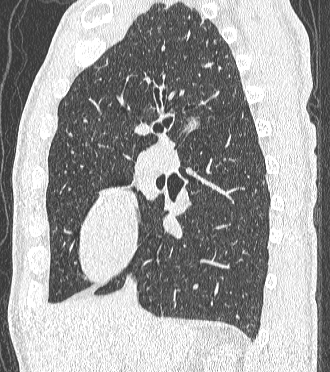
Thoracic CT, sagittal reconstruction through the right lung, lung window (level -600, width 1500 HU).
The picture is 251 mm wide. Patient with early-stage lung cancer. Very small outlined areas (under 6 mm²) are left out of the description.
FINDINGS: There is a nodule within the right lung, with aerated lung around it, measuring about 20 x 12 mm on this plane.
Summary: This is the known early-stage lung cancer.